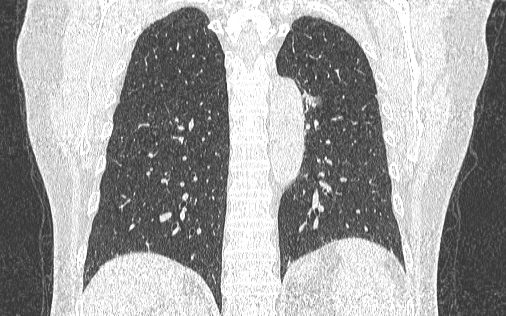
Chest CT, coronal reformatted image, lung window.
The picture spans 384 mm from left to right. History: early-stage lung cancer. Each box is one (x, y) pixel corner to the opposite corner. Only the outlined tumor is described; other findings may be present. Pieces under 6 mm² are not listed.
There is a solid nodule within the left lung, measuring about 17 by 14 mm on this plane. Position: (302, 92) to (321, 110). In keeping with the known early-stage lung cancer.